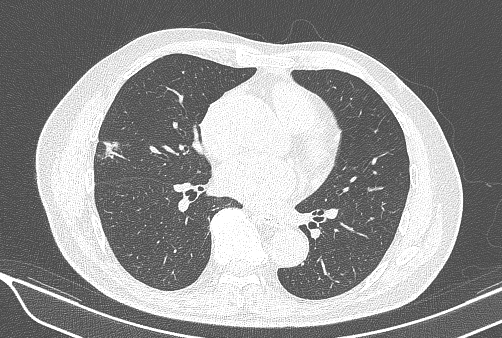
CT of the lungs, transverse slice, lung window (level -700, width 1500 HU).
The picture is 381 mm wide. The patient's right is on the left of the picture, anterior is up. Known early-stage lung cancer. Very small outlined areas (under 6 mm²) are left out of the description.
- Findings: Nodule within the right lung, with aerated lung around it, about 15 by 14 mm in this plane.
- Impression: This is the known early-stage lung cancer.